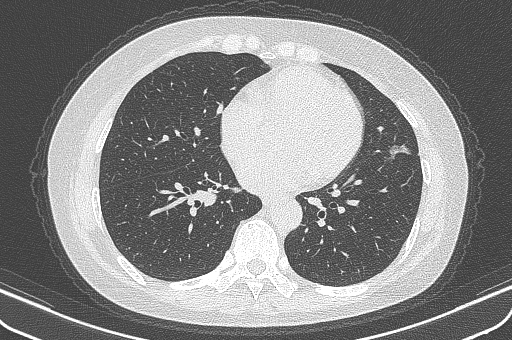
Thoracic CT, axial slice, lung window settings.
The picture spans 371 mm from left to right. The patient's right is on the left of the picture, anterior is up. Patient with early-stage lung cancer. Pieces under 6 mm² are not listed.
{"findings": "A nodule is seen within the left lung, with aerated lung around it; it measures about 15 by 13 mm here.", "impression": "This is the known early-stage lung cancer."}